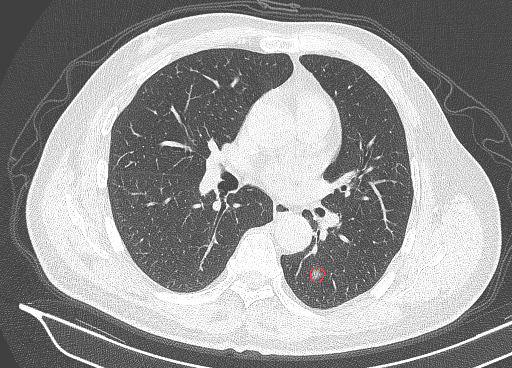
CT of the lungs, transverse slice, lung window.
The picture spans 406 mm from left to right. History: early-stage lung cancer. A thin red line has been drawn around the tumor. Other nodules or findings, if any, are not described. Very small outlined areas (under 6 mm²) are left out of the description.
A nodule is seen in the left lung, surrounded by aerated lung, posteriorly; it measures about 1.1 x 1.1 cm here. In keeping with the known early-stage lung cancer.